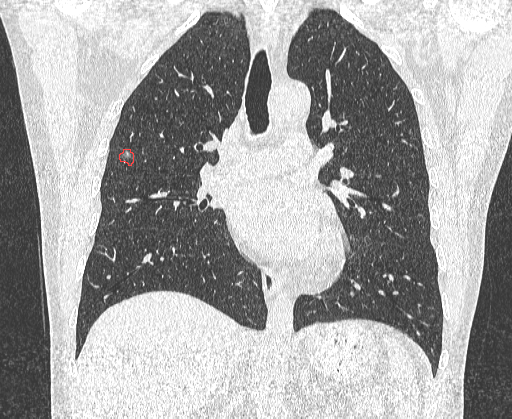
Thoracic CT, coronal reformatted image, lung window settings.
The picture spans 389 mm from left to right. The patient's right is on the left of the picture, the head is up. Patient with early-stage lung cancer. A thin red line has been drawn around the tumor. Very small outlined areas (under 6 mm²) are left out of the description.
There is a nodule within the mid right lung, with aerated lung around it, measuring about 1.2 x 1.0 cm on this plane. In keeping with the known early-stage lung cancer.